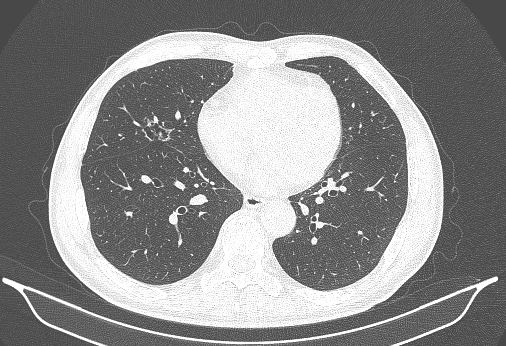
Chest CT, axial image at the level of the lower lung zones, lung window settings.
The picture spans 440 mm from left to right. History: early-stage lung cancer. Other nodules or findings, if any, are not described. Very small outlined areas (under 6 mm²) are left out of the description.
This slice shows a nodule within the lower right lung, with aerated lung around it, about 26 x 21 mm. This is the known early-stage lung cancer.